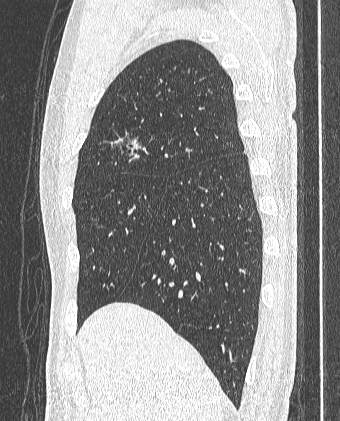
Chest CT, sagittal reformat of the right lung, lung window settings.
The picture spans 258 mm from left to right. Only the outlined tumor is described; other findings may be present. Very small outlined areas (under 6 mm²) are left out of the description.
Description: Nodule in the mid right lung, surrounded by aerated lung, toward the front, about 2.6 x 2.0 cm in this plane.
IMPRESSION: Concerning for primary lung cancer.